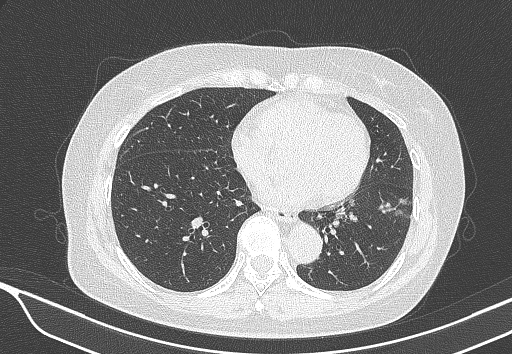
CT of the lungs, axial image at the level of the lower lung zones, lung window (level -600, width 1500 HU).
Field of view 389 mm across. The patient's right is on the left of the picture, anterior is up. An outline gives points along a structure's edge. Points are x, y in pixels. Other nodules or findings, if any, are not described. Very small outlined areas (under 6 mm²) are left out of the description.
This slice shows a nodule in the lower left lung, surrounded by aerated lung, about 11 x 10 mm. Outline: 387,201 393,203 397,207 393,213 391,212 388,213 386,211 384,206. Primary lung cancer should be considered.